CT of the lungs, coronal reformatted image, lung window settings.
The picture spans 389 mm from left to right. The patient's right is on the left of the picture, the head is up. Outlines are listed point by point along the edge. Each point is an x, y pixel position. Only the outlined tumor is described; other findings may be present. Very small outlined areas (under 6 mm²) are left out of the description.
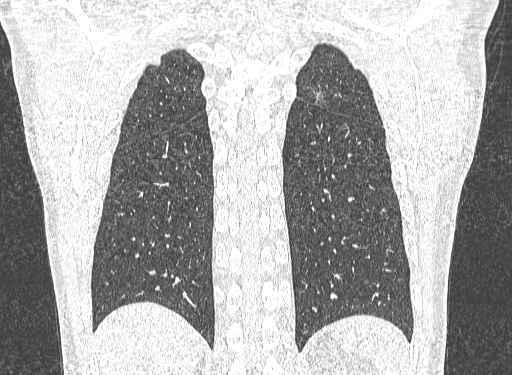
- Findings: This plane shows a ground-glass nodule within the upper left lung, with aerated lung around it, about 20 x 14 mm.
- Position: Its edge follows 314,87 321,88 323,95 324,93 326,95 329,95 330,103 329,108 326,108 325,106 322,106 321,104 317,104 312,100 312,92 314,90.
- Impression: Suspicious for primary lung cancer.